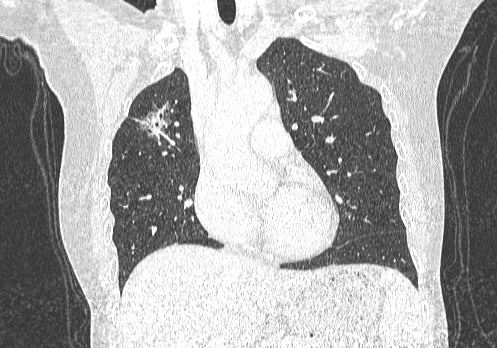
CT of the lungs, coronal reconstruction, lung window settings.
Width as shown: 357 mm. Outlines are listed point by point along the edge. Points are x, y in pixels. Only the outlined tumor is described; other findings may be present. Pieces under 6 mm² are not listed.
FINDINGS: A mass is seen in the mid right lung, surrounded by aerated lung; it measures about 33 by 26 mm here. Outline: (161, 99) (169, 100) (171, 103) (171, 107) (174, 110) (174, 113) (171, 115) (172, 123) (169, 124) (164, 133) (161, 134) (160, 140) (156, 140) (155, 138) (154, 140) (149, 140) (146, 131) (139, 130) (136, 117) (137, 115) (145, 115) (147, 111) (153, 107) (153, 103).
Impression: Primary lung cancer should be considered.